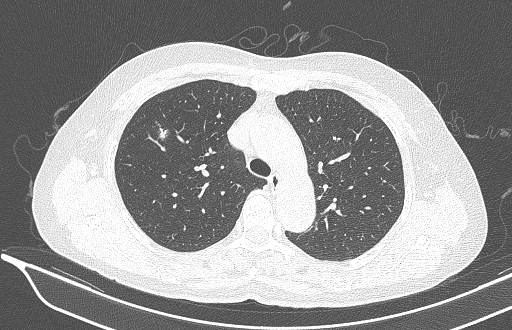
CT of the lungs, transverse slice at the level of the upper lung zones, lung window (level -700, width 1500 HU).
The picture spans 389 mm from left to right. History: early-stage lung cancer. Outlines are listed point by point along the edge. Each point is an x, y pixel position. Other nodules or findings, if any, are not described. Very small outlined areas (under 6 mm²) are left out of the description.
Nodule in the upper right lung, surrounded by aerated lung, toward the front, about 10 x 9 mm in this plane. Its outline runs through 161,127 166,128 169,131 168,134 162,139 159,138 158,136 159,134 158,130. This is the known early-stage lung cancer.